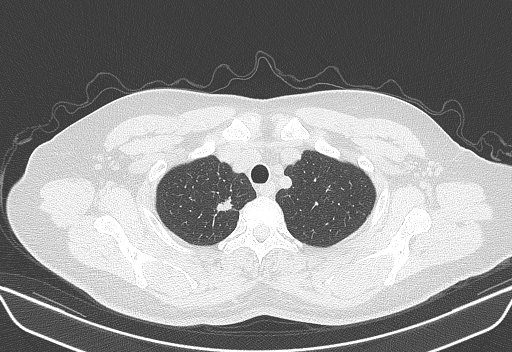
Thoracic CT, axial slice through the upper lungs, lung window settings.
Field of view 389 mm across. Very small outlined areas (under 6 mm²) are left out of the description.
{"findings": "A solid nodule is seen in the upper right lung; it measures about 15 x 11 mm here.", "impression": "Primary lung cancer should be considered."}